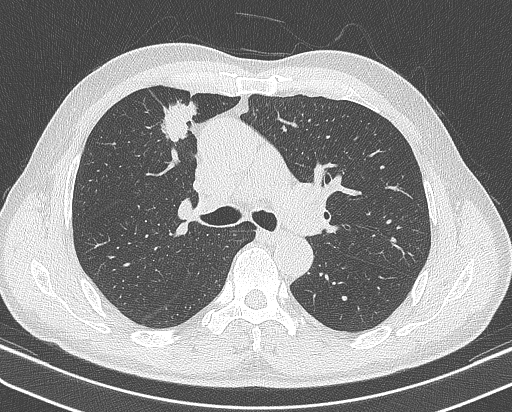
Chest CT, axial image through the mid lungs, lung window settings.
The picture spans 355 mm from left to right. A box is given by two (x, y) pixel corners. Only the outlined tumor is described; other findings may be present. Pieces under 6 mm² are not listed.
- Findings: This slice shows a solid mass within the mid right lung, with aerated lung around it, anteriorly, about 32 x 26 mm.
- Position: (160, 98)-(198, 141).
- Impression: Primary lung cancer should be considered.